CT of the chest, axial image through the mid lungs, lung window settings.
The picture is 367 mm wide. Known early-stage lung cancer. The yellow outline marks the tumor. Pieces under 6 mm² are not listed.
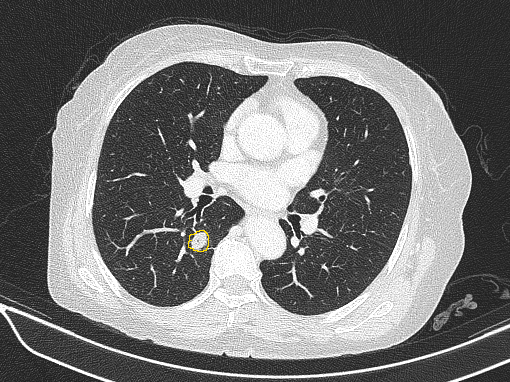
Description: Nodule in the mid right lung, posteriorly, about 16 by 15 mm in this plane.
IMPRESSION: This is the known early-stage lung cancer.